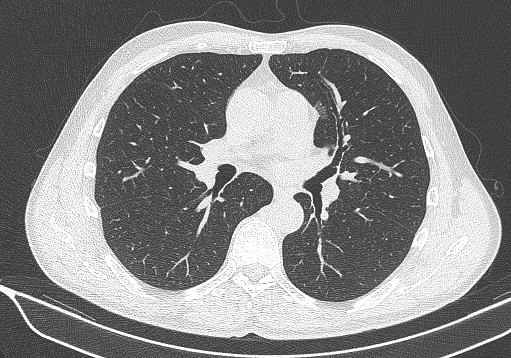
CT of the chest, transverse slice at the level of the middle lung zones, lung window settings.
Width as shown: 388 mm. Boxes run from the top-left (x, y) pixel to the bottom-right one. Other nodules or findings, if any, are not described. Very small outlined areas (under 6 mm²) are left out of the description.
{"findings": "Nodule within the mid left lung, anteriorly, about 1.4 x 1.1 cm in this plane.", "position": "(315, 102) to (330, 118).", "impression": "Concerning for primary lung cancer."}